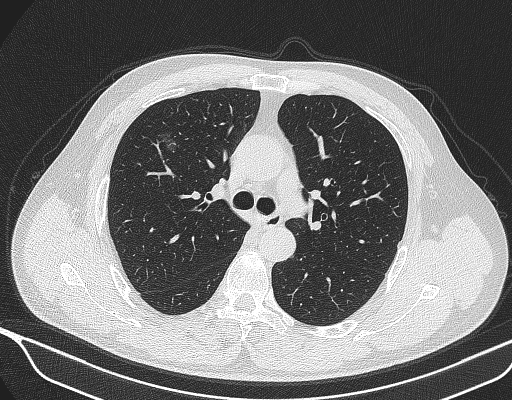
Thoracic CT, 7 axial slices from top to bottom, lung window settings.
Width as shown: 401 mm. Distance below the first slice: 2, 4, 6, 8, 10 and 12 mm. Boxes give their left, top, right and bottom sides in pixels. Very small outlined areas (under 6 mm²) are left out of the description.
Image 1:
A pure ground-glass nodule is seen within the right lung, with aerated lung around it, anteriorly; it measures about 17 by 10 mm here. Location on the image: left=161, top=132, right=176, bottom=151.
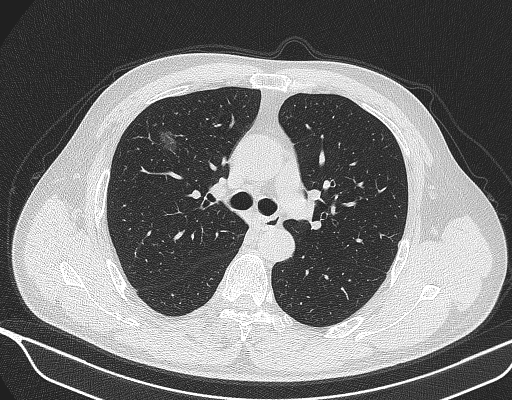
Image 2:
This slice shows a pure ground-glass nodule within the mid right lung, with aerated lung around it, anteriorly, about 19 x 11 mm. It lies within left=160, top=131, right=177, bottom=152.
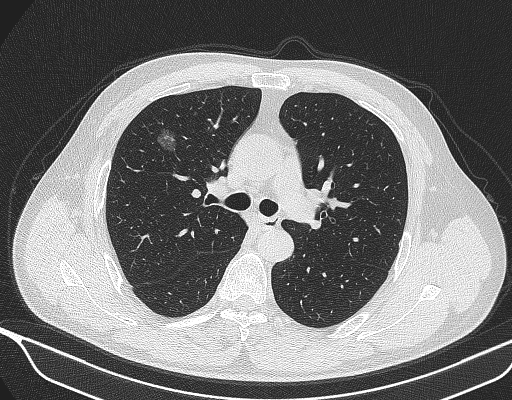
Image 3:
At this level it is about 19 by 14 mm. Its bounding box is left=158, top=129, right=176, bottom=151.
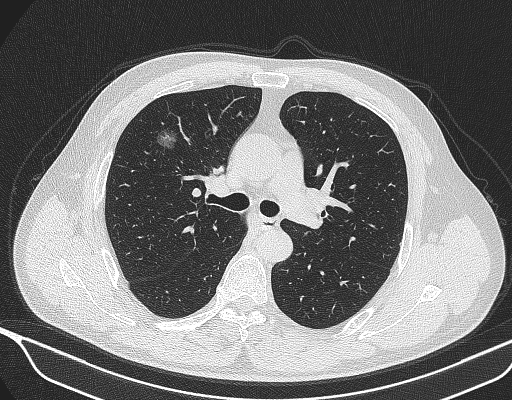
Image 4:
The ground-glass nodule measures about 18 x 15 mm here. Location on the image: left=158, top=128, right=176, bottom=149.
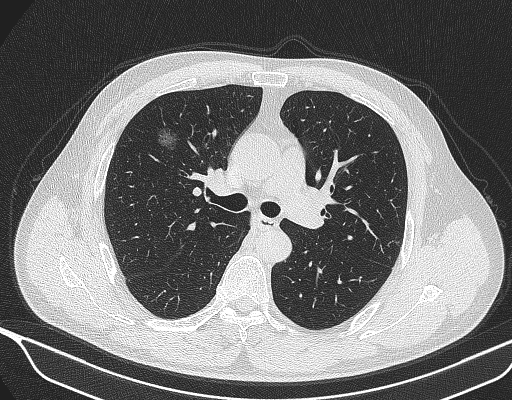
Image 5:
The ground-glass nodule measures about 19 by 15 mm here. Location on the image: left=158, top=128, right=177, bottom=149.
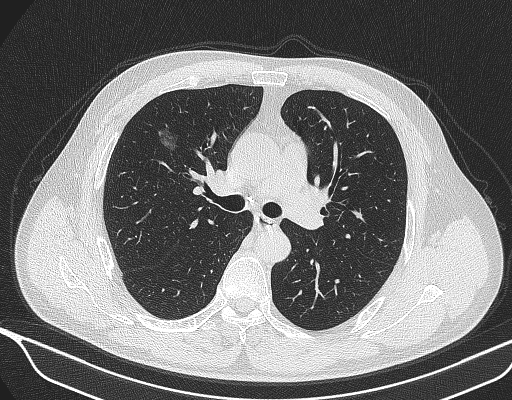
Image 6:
It measures about 21 by 13 mm on this slice. It lies within left=157, top=129, right=177, bottom=150.
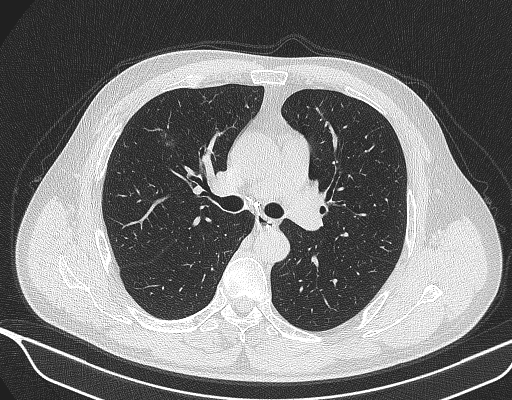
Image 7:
The ground-glass nodule measures about 1.9 x 1.3 cm here. Its bounding box is left=158, top=131, right=176, bottom=149.
IMPRESSION: The ground-glass nodule measures 19 by 15 mm at its widest and spans 16 mm craniocaudally. Concerning for primary lung cancer.